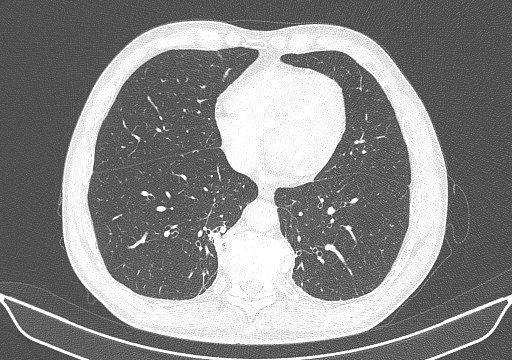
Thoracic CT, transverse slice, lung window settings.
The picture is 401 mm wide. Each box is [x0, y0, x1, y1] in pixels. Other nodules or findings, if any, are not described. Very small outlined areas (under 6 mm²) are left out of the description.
FINDINGS: Lesion in the lower right lung, toward the back, about 2.0 x 1.3 cm in this plane. This slice lies near the upper end of the tumor. Its bounding box is [207, 226, 224, 248].